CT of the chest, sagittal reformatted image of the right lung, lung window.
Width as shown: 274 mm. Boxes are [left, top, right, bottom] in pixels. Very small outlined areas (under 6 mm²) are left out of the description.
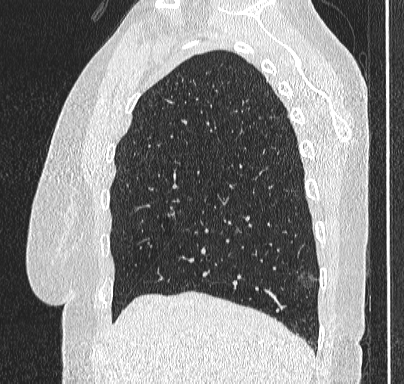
- Findings: This plane shows a nodule within the lower right lung, toward the back, about 1.2 x 1.0 cm. Only the margin of the tumor lies in this plane.
- Position: [299, 273, 316, 285].